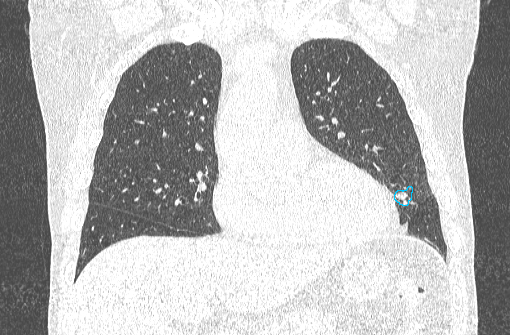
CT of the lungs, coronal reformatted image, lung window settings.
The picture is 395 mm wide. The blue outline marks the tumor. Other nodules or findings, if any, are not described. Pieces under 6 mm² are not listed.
- Findings: A nodule is seen in the lower left lung; it measures about 1.5 x 1.3 cm here.
- Impression: Suspicious for primary lung cancer.